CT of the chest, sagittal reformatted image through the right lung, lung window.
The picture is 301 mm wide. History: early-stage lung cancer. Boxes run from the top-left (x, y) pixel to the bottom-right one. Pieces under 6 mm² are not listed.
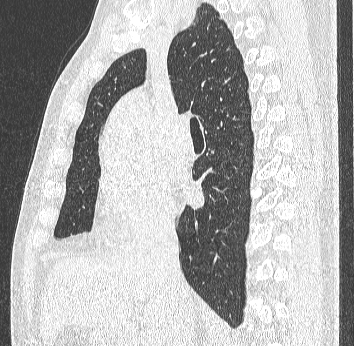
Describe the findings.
There is a nodule in the upper right lung, toward the front, measuring about 10 x 7 mm on this plane. This is the known early-stage lung cancer.
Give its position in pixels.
It lies within (123, 62) to (133, 67).